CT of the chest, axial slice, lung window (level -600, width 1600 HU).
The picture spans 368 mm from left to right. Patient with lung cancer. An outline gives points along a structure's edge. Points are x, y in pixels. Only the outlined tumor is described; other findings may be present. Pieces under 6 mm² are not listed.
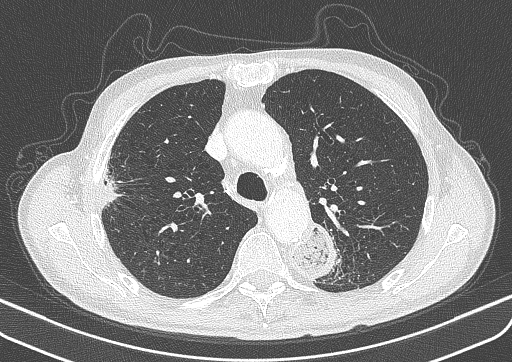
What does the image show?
This slice shows a lesion in the right lung, about 23 by 14 mm. This is the known lung cancer.
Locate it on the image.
Its edge follows 106,175 114,177 114,182 116,183 118,190 117,199 111,205 104,204 101,199 102,197 101,191 105,182.